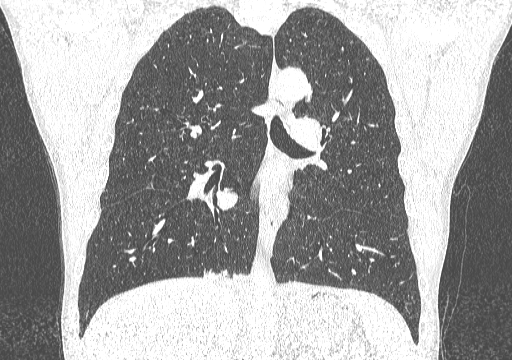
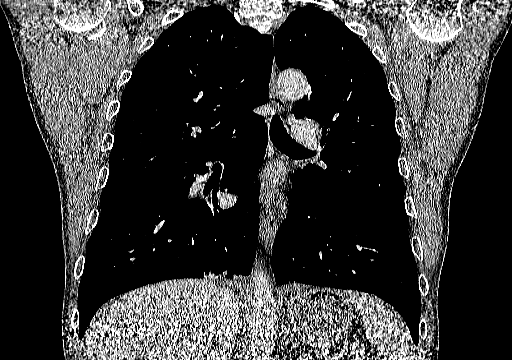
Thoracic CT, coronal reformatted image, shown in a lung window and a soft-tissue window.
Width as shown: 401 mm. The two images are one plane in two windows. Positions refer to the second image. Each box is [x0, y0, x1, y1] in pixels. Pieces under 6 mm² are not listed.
Findings: This plane shows a lesion in the lower right lung, about 2.1 x 1.1 cm. Only the margin of the tumor lies in this plane. It lies within [204, 268, 229, 279].